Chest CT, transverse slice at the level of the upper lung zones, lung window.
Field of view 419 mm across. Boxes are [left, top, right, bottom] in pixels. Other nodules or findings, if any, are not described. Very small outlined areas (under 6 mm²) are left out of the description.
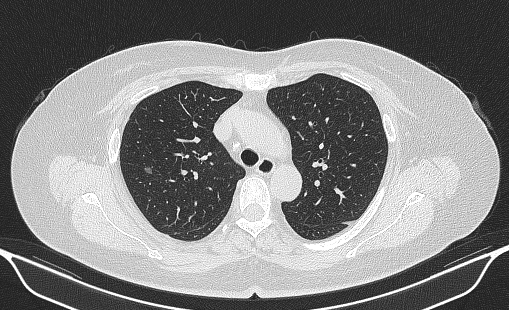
- Findings: Nodule within the upper right lung, with aerated lung around it, about 10 x 7 mm in this plane.
- Position: [145, 166, 153, 175].
- Impression: Concerning for primary lung cancer.